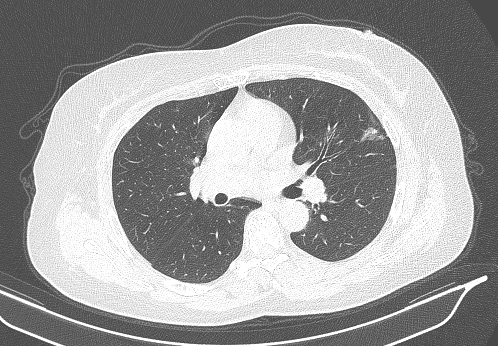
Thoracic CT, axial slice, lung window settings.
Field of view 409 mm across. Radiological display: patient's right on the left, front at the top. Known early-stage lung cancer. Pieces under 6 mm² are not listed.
- Findings: A nodule is seen in the mid left lung, surrounded by aerated lung, toward the front; it measures about 1.6 x 1.4 cm here.
- Impression: In keeping with the known early-stage lung cancer.